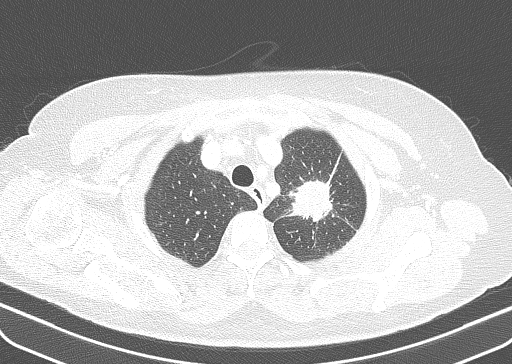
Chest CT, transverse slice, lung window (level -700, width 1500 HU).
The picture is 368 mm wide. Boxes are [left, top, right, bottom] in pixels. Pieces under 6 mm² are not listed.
There is a solid mass within the upper left lung, measuring about 35 x 30 mm on this slice. Position: [288, 180, 332, 222]. Primary lung cancer should be considered.